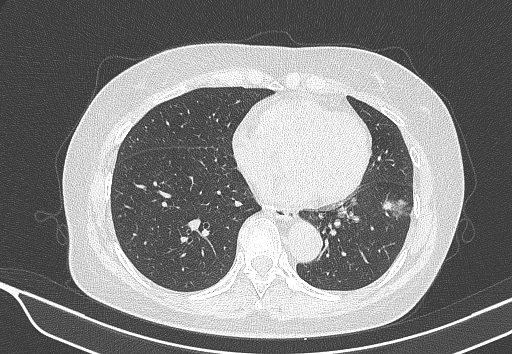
Chest CT, axial image, lung window settings.
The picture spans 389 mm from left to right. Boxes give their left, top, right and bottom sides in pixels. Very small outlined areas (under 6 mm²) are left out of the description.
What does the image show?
This slice shows a nodule in the lower left lung, surrounded by aerated lung, about 16 x 13 mm. Primary lung cancer should be considered.
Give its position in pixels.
Position: left=383, top=199, right=401, bottom=215.